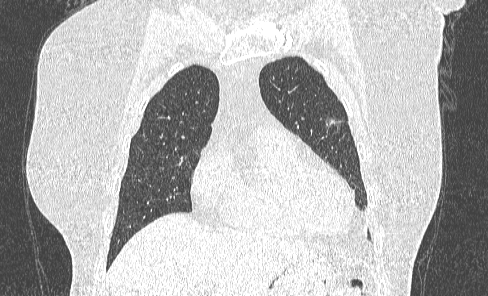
CT of the chest, coronal reformat, lung window.
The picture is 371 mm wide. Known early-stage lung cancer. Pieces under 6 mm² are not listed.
FINDINGS: Nodule within the mid left lung, with aerated lung around it, about 15 x 10 mm in this plane.
Conclusion: In keeping with the known early-stage lung cancer.